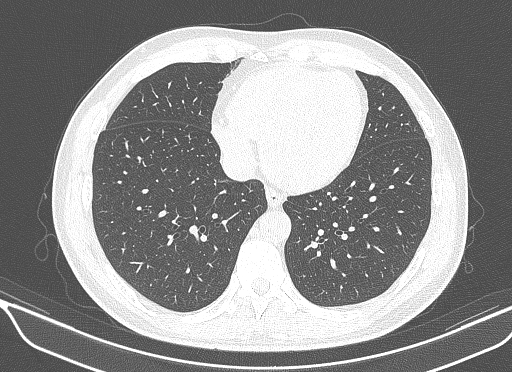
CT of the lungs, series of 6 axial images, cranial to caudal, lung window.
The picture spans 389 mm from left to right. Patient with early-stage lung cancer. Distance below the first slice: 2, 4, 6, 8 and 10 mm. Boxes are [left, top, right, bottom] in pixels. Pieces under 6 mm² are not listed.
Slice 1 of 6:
There is a nodule in the lower left lung, surrounded by aerated lung, posteriorly, measuring about 9 by 7 mm on this slice. This slice lies near the upper end of the tumor. Position: [375, 247, 386, 254].
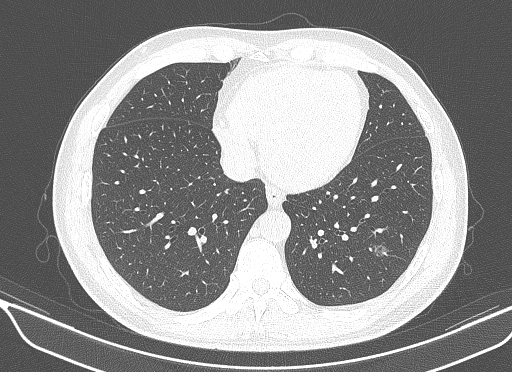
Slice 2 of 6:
It measures about 1.3 x 1.1 cm on this slice. Position: [372, 245, 388, 257].
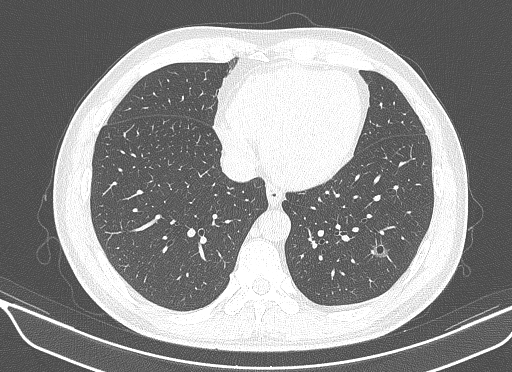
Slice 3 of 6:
The nodule measures about 14 x 12 mm here. Its bounding box is [371, 244, 389, 259].
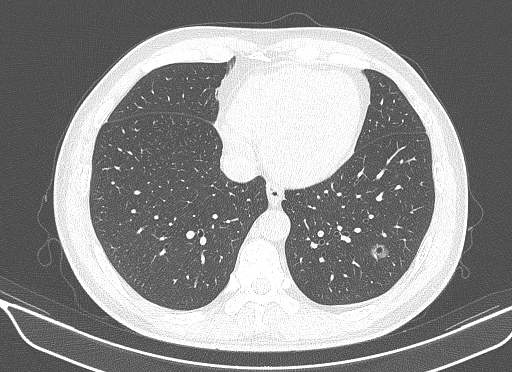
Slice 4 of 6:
It measures about 1.5 x 1.4 cm on this slice. It lies within [371, 243, 390, 260].
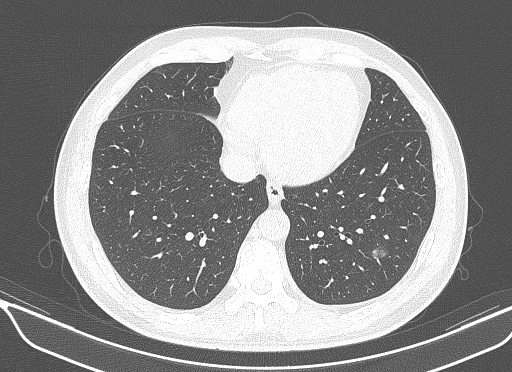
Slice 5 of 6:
The nodule measures about 14 x 12 mm here. Its bounding box is [372, 244, 389, 259].
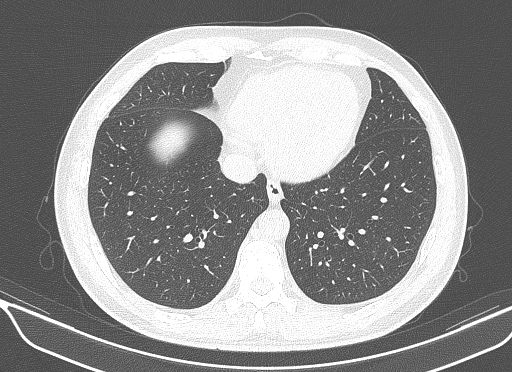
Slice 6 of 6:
It measures about 12 by 8 mm on this slice. It lies within [373, 251, 387, 259].
Impression: The nodule measures 1.5 x 1.4 cm at its widest and spans 14 mm craniocaudally. In keeping with the known early-stage lung cancer.